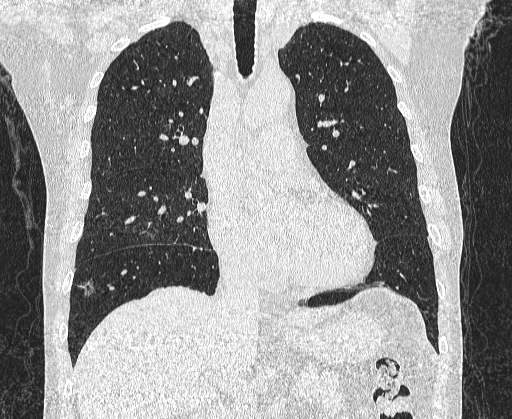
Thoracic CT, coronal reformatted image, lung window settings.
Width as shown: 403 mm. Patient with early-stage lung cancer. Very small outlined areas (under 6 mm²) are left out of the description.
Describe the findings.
Nodule within the lower right lung, with aerated lung around it, about 16 x 12 mm in this plane. This is the known early-stage lung cancer.